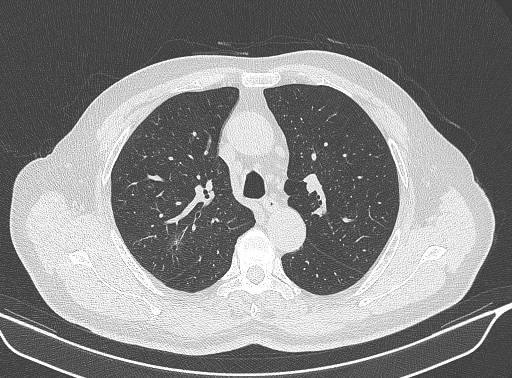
CT of the chest, transverse slice, lung window (level -600, width 1600 HU).
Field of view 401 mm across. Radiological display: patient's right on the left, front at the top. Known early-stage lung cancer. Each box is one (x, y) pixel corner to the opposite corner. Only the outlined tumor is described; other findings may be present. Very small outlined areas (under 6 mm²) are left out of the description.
- Findings: A nodule is seen in the right lung, surrounded by aerated lung, toward the back; it measures about 2.0 x 1.5 cm here.
- Position: Its bounding box is (166, 233) to (184, 257).
- Impression: This is the known early-stage lung cancer.